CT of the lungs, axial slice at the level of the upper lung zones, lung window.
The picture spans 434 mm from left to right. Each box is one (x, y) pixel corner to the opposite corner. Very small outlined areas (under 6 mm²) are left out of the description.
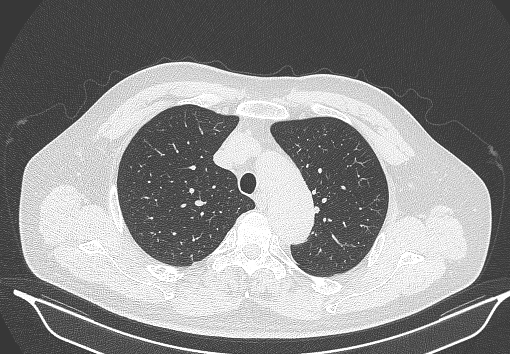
Nodule in the upper right lung, anteriorly, about 10 by 9 mm in this plane. Its bounding box is (210, 123) to (219, 132). Concerning for primary lung cancer.